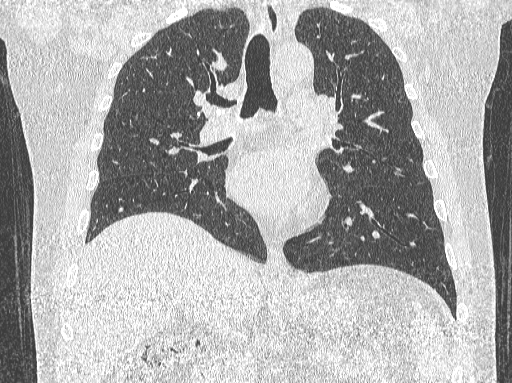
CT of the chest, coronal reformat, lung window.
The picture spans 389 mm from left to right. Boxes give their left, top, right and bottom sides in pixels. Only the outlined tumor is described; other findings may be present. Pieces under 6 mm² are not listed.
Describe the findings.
A solid nodule is seen in the upper right lung; it measures about 14 by 13 mm here. Suspicious for primary lung cancer.
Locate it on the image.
It lies within left=213, top=57, right=228, bottom=71.